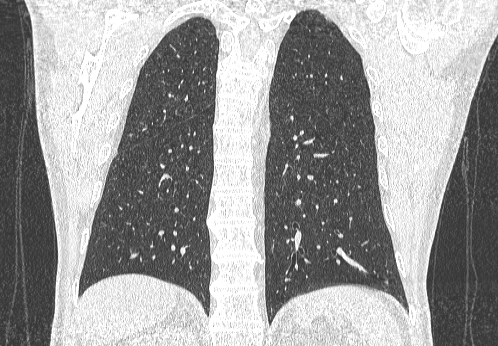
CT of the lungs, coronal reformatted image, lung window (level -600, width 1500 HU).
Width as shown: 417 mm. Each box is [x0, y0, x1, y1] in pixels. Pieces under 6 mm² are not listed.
The outlined tumor is cut in two separate parts on this plane. The tumor lies in the right lung, surrounded by aerated lung. Part 1 measures about 10 by 6 mm. Part 2 measures about 4 by 2 mm. Only the margin of the tumor lies in this plane. Part 1. Position: [166, 100, 174, 109]. Part 2. Location on the image: [176, 101, 177, 105].